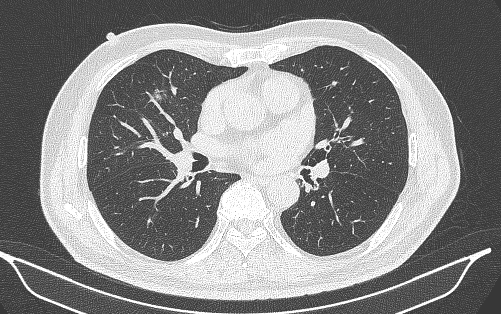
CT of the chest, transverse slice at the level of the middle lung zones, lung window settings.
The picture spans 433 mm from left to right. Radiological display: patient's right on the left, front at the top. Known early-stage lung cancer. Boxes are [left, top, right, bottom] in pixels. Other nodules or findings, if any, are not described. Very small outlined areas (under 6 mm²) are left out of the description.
Description: This slice shows a ground-glass nodule in the mid right lung, surrounded by aerated lung, anteriorly, about 14 by 13 mm. It lies within [151, 87, 166, 100].
Impression: In keeping with the known early-stage lung cancer.